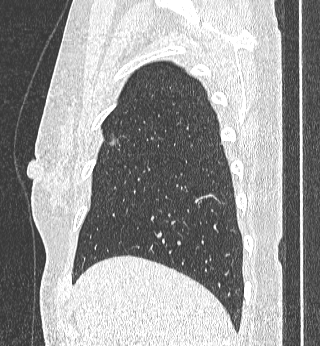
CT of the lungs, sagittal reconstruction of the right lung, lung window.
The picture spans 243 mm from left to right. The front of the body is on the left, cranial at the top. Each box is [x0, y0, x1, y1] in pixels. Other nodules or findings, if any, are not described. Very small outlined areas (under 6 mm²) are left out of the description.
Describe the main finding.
There is a nodule within the mid right lung, with aerated lung around it, anteriorly, measuring about 11 x 9 mm on this plane. Primary lung cancer should be considered.
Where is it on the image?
Position: [110, 133, 118, 146].